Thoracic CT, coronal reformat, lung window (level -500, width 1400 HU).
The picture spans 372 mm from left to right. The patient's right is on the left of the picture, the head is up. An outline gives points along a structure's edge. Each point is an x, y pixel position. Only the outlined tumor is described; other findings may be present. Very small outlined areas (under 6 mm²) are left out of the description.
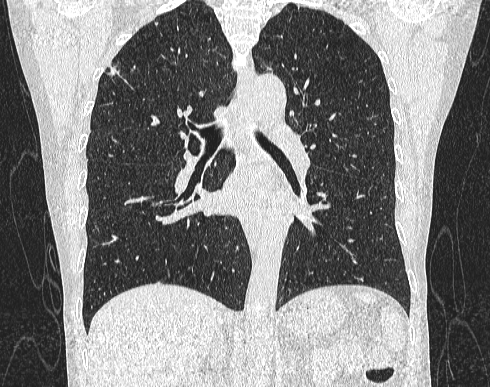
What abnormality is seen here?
This plane shows a nodule in the upper right lung, about 10 by 8 mm. Suspicious for primary lung cancer.
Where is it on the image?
Its outline runs through 111,66 114,66 117,68 118,73 114,74 113,77 108,77 108,71 110,70.